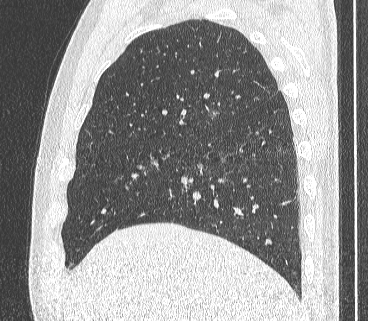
Thoracic CT, sagittal reconstruction of the right lung, lung window.
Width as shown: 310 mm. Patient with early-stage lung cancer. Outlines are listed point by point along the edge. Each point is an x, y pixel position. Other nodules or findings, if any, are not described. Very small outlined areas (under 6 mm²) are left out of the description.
Description: Nodule in the mid right lung, surrounded by aerated lung, about 12 x 10 mm in this plane. This plane passes near the tumor's edge. Its edge follows 210,108 212,109 216,108 217,111 219,112 219,114 213,115 212,119 211,119 210,115 206,114 206,112 208,112.